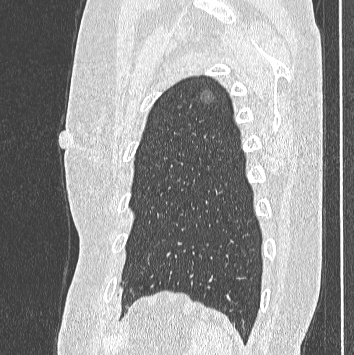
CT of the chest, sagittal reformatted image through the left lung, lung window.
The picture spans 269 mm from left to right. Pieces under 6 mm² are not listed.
Description: There is a nodule within the upper left lung, with aerated lung around it, measuring about 16 by 11 mm on this plane.
Conclusion: Concerning for primary lung cancer.